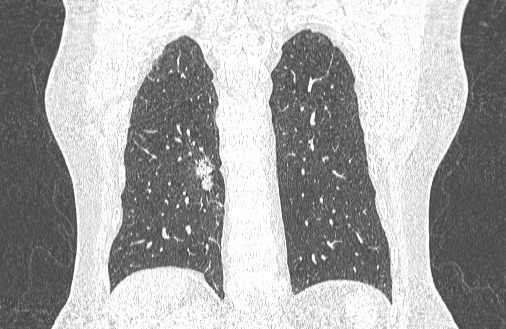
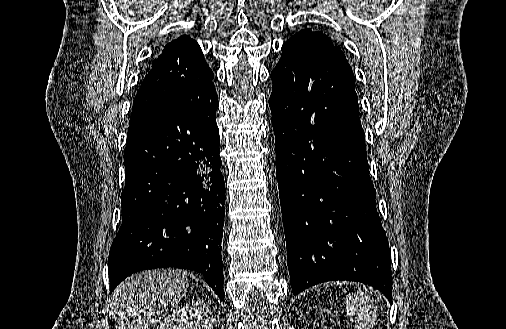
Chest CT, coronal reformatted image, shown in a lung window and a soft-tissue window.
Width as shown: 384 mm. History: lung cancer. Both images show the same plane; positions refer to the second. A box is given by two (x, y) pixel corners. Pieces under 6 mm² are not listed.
On this image: A solid lesion is seen in the right lung; it measures about 2.7 x 1.5 cm here. Location on the image: (194, 157)-(213, 190).
IMPRESSION: This is the known lung cancer.